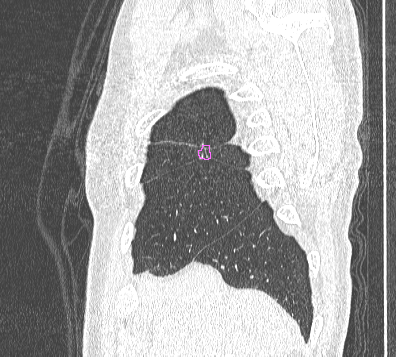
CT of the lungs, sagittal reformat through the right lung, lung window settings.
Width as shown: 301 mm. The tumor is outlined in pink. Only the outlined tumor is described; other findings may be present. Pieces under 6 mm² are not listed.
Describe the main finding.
This plane shows a lesion within the mid right lung, with aerated lung around it, about 10 by 10 mm. Only the margin of the tumor lies in this plane.